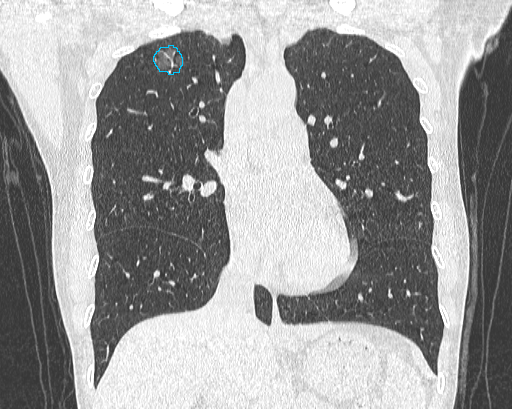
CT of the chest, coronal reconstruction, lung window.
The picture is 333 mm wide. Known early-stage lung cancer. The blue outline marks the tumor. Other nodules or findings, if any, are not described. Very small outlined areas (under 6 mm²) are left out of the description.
{"findings": "This plane shows a nodule within the upper right lung, with aerated lung around it, about 19 x 17 mm.", "impression": "This is the known early-stage lung cancer."}